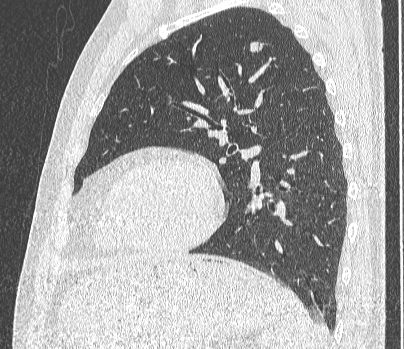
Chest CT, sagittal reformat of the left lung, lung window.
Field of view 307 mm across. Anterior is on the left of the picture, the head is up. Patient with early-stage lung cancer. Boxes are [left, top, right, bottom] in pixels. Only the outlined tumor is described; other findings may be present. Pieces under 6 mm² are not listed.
Description: There is a solid nodule in the upper left lung, surrounded by aerated lung, measuring about 1.2 x 1.0 cm on this plane. Position: [250, 41, 262, 52].
Summary: In keeping with the known early-stage lung cancer.